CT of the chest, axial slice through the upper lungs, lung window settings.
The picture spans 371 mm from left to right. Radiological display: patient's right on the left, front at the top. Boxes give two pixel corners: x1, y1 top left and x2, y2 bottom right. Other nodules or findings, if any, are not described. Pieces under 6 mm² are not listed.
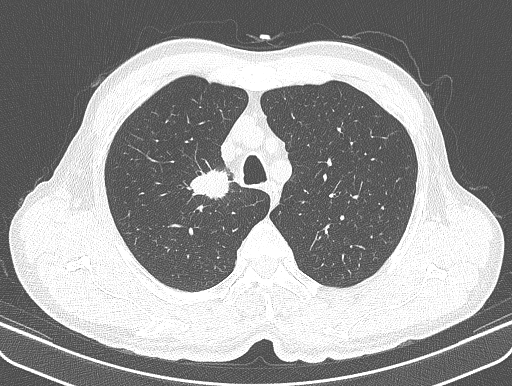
A solid nodule is seen within the upper right lung; it measures about 29 by 23 mm here. Location on the image: x1=191 y1=169 x2=230 y2=200. Concerning for primary lung cancer.